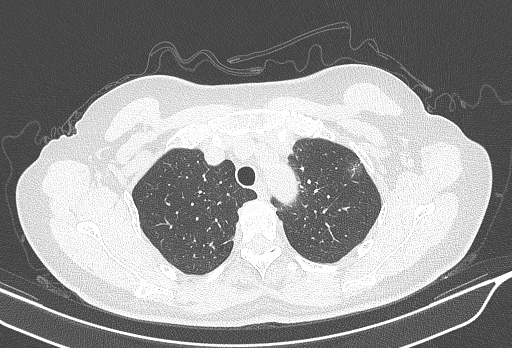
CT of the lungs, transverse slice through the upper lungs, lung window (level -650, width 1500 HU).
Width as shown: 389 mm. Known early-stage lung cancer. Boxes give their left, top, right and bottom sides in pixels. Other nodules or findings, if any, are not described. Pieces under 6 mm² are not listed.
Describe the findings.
Nodule in the upper left lung, toward the front, about 1.3 x 1.2 cm in this plane. This is the known early-stage lung cancer.
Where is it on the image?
Location on the image: left=347, top=162, right=362, bottom=176.